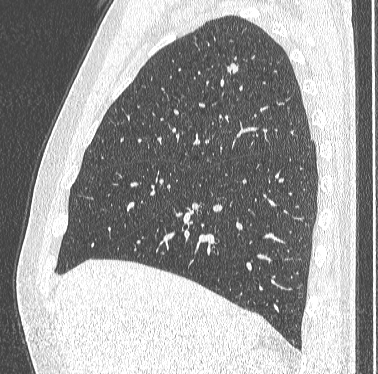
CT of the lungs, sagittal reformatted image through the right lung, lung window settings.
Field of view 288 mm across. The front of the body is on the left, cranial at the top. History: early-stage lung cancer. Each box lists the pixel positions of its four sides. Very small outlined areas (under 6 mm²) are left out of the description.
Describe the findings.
This plane shows a nodule in the upper right lung, surrounded by aerated lung, about 16 x 11 mm. This is the known early-stage lung cancer.
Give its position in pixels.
Its bounding box is left=227, top=55, right=240, bottom=74.